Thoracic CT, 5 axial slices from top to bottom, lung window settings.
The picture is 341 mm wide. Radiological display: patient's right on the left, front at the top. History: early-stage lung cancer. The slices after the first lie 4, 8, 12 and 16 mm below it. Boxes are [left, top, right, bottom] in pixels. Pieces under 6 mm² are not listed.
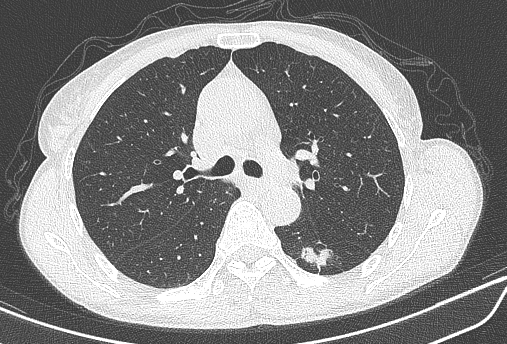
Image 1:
There is a solid nodule in the mid left lung, surrounded by aerated lung, posteriorly, measuring about 22 by 20 mm on this slice. Location on the image: [301, 242, 331, 270].
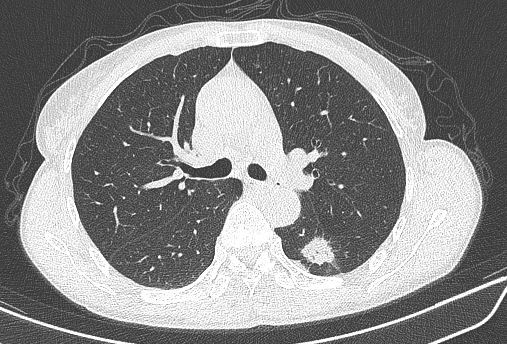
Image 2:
It measures about 24 x 22 mm on this slice. Its bounding box is [300, 234, 334, 268].
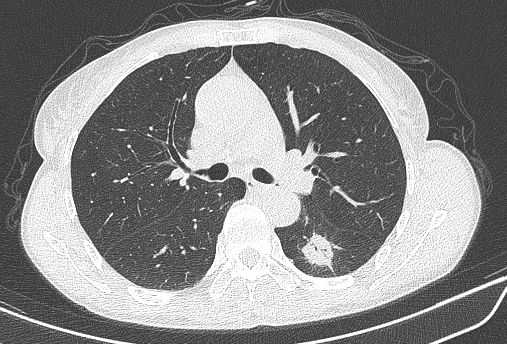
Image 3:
At this level it is about 25 x 21 mm. It lies within [302, 233, 333, 267].
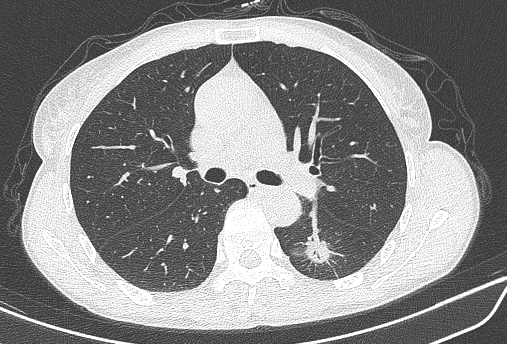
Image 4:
It measures about 25 x 19 mm on this slice. Its bounding box is [304, 231, 332, 266].
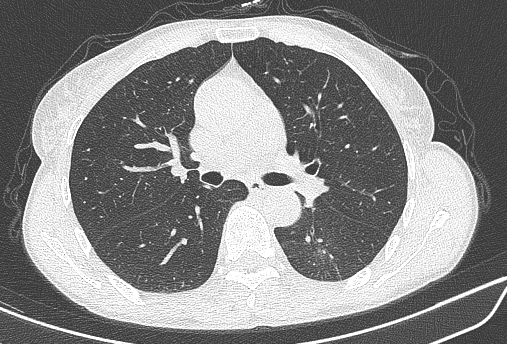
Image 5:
It measures about 13 by 12 mm on this slice. The tumor is larger on the slices above. Location on the image: [311, 243, 325, 258].
IMPRESSION: The solid nodule measures 2.5 x 2.1 cm at its widest and spans 21 mm craniocaudally. In keeping with the known early-stage lung cancer.